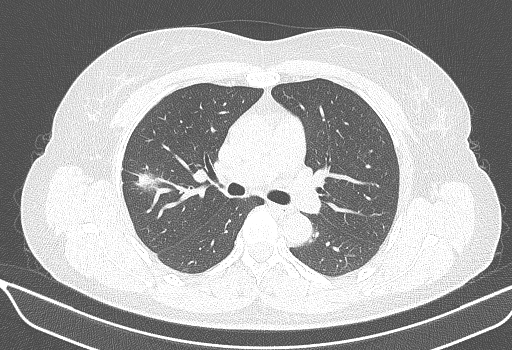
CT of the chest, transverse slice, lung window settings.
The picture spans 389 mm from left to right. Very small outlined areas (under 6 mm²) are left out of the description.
On this image: A nodule is seen within the mid right lung, with aerated lung around it; it measures about 26 by 16 mm here.
IMPRESSION: Primary lung cancer should be considered.